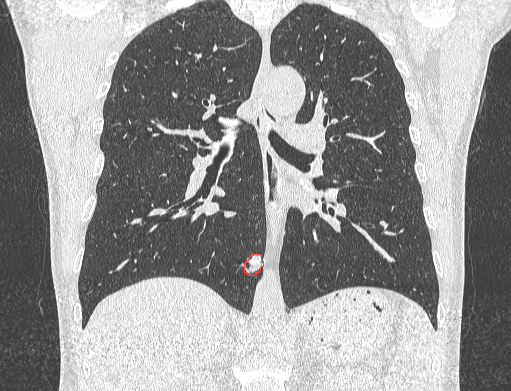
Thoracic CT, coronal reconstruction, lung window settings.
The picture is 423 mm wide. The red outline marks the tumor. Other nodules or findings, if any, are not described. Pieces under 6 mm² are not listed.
- Findings: Solid nodule in the chest, about 1.9 x 1.3 cm in this plane.
- Impression: Primary lung cancer should be considered.